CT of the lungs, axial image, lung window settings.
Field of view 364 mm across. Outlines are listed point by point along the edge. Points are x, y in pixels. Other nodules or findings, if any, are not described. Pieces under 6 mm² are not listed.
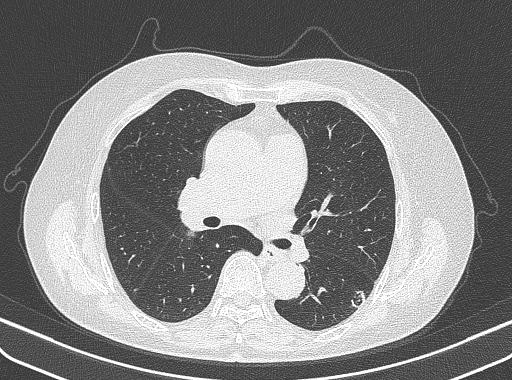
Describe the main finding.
A nodule is seen within the mid left lung, toward the back; it measures about 14 by 11 mm here. Concerning for primary lung cancer.
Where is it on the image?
Outline: (356, 289) (361, 289) (363, 291) (363, 295) (366, 296) (366, 301) (363, 302) (363, 305) (361, 307) (352, 306) (352, 296) (355, 295).